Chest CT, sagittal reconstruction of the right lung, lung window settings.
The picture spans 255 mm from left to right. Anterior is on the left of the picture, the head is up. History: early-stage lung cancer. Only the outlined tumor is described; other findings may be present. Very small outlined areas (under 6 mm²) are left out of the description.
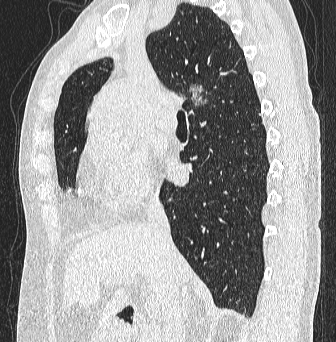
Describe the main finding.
This plane shows a nodule within the right lung, about 23 x 15 mm. In keeping with the known early-stage lung cancer.